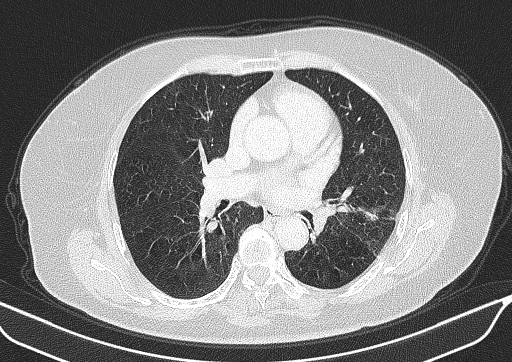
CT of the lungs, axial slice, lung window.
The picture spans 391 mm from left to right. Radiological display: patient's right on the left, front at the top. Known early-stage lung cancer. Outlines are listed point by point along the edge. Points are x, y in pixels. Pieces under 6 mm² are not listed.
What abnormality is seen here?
This slice shows a nodule within the mid left lung, with aerated lung around it, about 8 by 5 mm. The tumor is larger on the slices below.
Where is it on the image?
Outline: 374,213 377,215 377,217 370,221 368,218.